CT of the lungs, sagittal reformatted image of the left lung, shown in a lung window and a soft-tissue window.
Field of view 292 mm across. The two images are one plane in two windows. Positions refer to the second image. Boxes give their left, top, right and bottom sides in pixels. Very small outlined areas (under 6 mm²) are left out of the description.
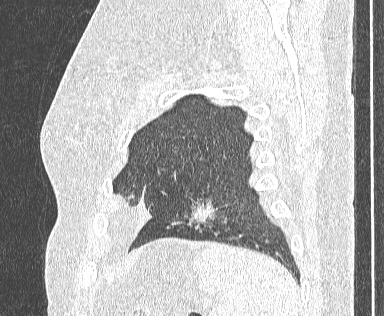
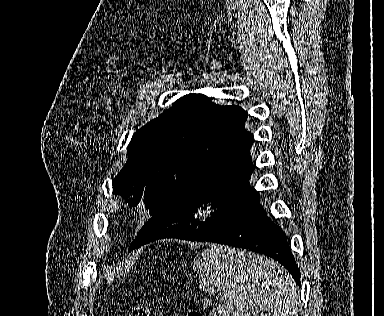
FINDINGS: Solid nodule in the lower left lung, surrounded by aerated lung, about 22 x 15 mm in this plane. It lies within left=190, top=203, right=214, bottom=221.
Summary: Concerning for primary lung cancer.